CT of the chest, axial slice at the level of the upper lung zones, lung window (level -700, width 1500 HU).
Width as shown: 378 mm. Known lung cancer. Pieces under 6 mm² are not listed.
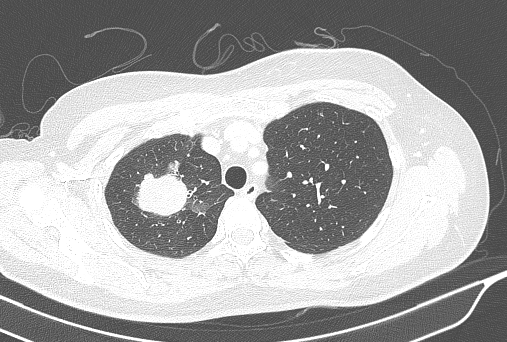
A solid mass is seen within the upper right lung, with aerated lung around it; it measures about 40 by 36 mm here. In keeping with the known lung cancer.